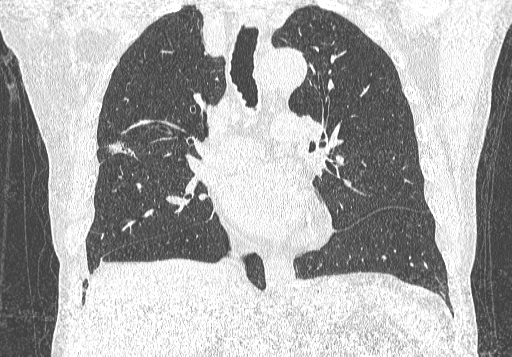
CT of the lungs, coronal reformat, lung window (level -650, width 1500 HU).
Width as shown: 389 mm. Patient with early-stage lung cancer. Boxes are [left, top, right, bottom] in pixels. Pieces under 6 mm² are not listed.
This plane shows a lesion in the mid right lung, surrounded by aerated lung, about 22 by 14 mm. It lies within [108, 140, 136, 157]. This is the known early-stage lung cancer.